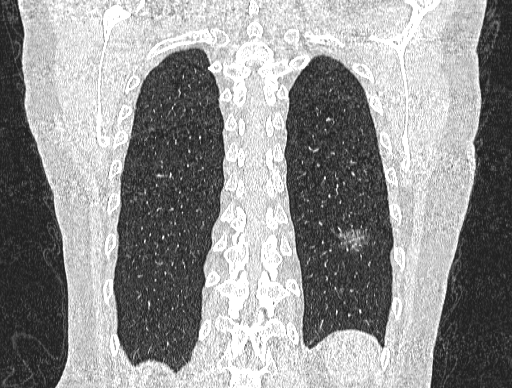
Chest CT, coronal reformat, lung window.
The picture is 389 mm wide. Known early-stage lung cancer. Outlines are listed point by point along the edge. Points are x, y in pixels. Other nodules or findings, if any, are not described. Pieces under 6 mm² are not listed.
Findings: This plane shows a nodule within the lower left lung, with aerated lung around it, about 27 x 22 mm. Outline: 358,226 360,228 364,228 366,232 369,232 369,242 362,245 360,249 356,250 356,252 343,252 342,250 338,248 337,232 341,232 343,228 357,228.
Summary: In keeping with the known early-stage lung cancer.